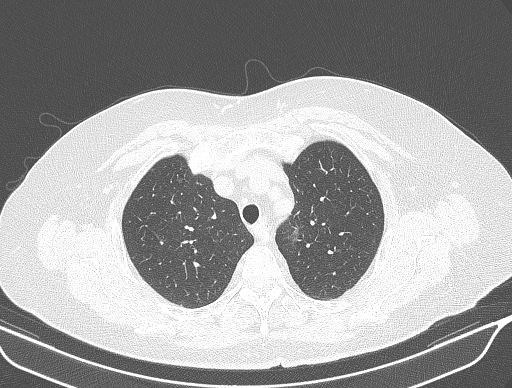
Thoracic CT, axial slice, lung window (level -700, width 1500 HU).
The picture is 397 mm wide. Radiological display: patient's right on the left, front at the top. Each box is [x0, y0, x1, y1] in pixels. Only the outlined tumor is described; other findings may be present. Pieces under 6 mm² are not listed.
Description: There is a nodule within the upper right lung, with aerated lung around it, measuring about 11 by 5 mm on this slice. The tumor is larger on the slices above. It lies within [156, 235, 162, 248].